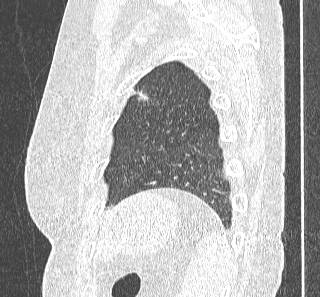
Chest CT, sagittal reformat through the left lung, lung window.
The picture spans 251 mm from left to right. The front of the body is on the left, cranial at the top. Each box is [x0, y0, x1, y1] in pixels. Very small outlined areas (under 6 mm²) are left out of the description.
Findings: A nodule is seen in the mid left lung; it measures about 15 x 14 mm here. Its bounding box is [132, 87, 149, 102].
Impression: Primary lung cancer should be considered.